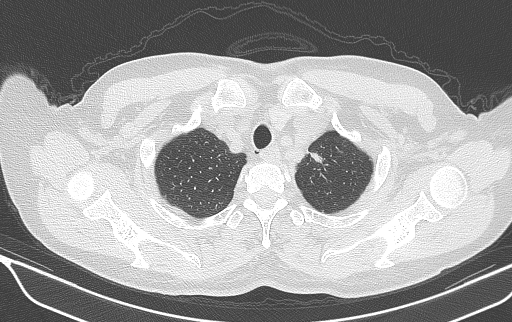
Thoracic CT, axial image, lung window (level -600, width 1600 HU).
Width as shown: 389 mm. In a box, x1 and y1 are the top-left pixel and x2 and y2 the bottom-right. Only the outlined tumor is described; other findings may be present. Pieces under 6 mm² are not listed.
There is a lesion in the upper left lung, surrounded by aerated lung, measuring about 12 x 7 mm on this slice. This slice lies near the upper end of the tumor. Its bounding box is x1=312 y1=151 x2=322 y2=164.